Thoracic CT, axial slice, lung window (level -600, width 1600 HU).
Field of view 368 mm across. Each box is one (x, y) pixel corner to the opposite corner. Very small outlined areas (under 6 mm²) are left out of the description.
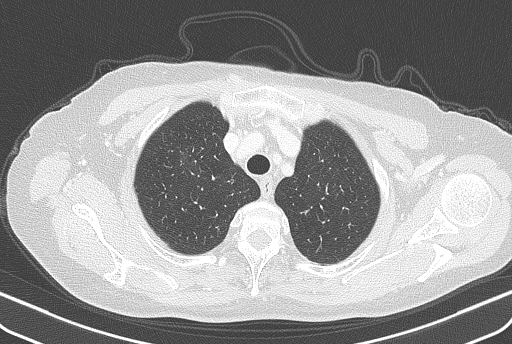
A nodule is seen within the upper right lung, with aerated lung around it; it measures about 9 x 5 mm here. The tumor is larger on the slices below. It lies within (181, 154) to (189, 162).